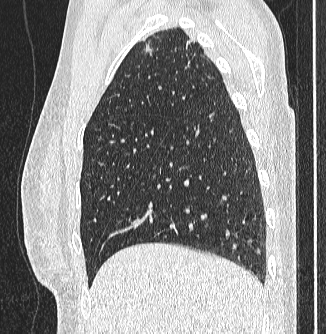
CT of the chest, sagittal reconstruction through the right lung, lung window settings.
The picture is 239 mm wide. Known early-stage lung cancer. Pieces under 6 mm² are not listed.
A nodule is seen within the upper right lung; it measures about 15 by 11 mm here. This is the known early-stage lung cancer.